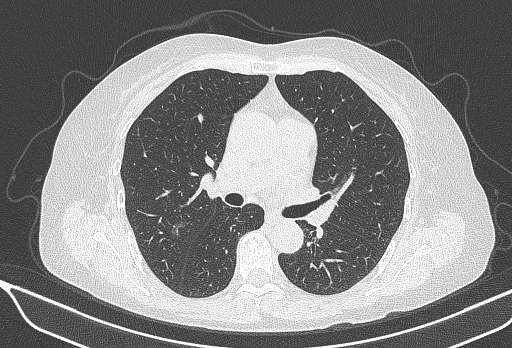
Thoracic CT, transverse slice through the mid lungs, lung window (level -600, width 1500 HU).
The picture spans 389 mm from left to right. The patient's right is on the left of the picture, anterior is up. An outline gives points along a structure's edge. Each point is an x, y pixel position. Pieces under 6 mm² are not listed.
Pure ground-glass nodule in the mid right lung, surrounded by aerated lung, posteriorly, about 14 x 11 mm in this plane. Its outline runs through (180, 221) (185, 225) (184, 229) (185, 232) (180, 238) (176, 238) (174, 236) (172, 227) (177, 222). Concerning for primary lung cancer.